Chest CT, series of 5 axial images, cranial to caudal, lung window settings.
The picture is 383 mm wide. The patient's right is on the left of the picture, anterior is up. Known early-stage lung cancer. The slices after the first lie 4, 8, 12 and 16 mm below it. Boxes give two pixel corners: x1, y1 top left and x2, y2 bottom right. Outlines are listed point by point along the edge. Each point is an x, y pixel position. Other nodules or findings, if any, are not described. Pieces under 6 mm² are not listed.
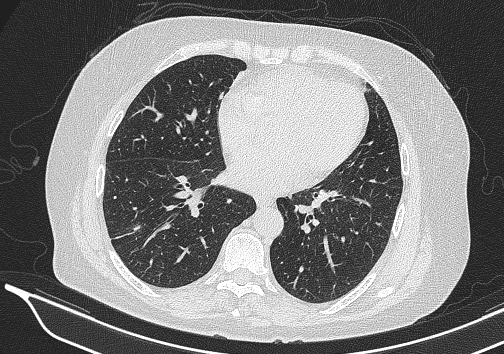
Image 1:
A nodule is seen within the lower right lung, with aerated lung around it; it measures about 9 by 6 mm here. This slice lies near the upper end of the tumor. Outline: 136,222 139,224 138,227 140,230 141,229 142,230 141,232 139,229 137,231 133,229 134,224.
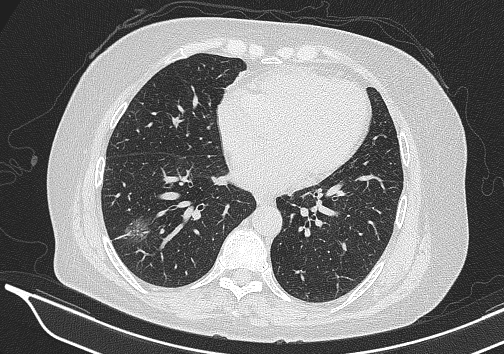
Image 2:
The nodule measures about 22 x 19 mm here. Location on the image: x1=125 y1=217 x2=151 y2=242.
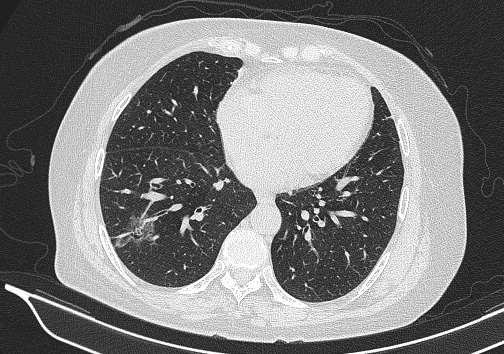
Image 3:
It measures about 27 by 26 mm on this slice. Its bounding box is x1=122 y1=210 x2=155 y2=244.
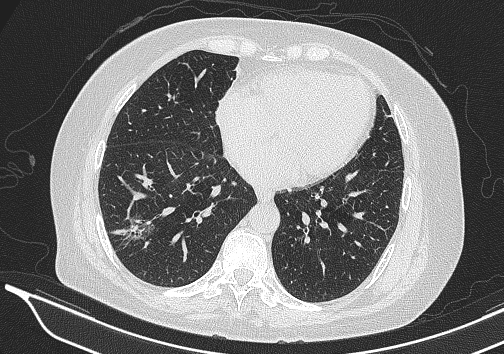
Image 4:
It measures about 25 x 24 mm on this slice. It lies within x1=121 y1=210 x2=153 y2=240.
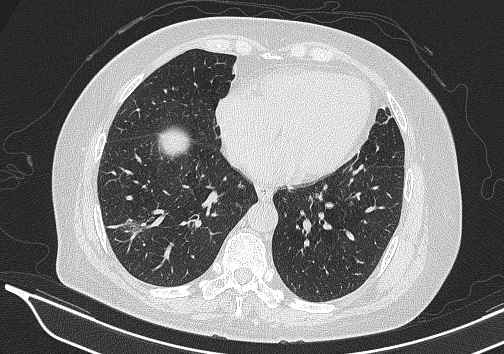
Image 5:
The nodule measures about 2.3 x 1.8 cm here. Outline: 129,219 140,226 144,224 146,226 144,230 146,232 150,230 152,233 150,235 147,233 144,235 140,233 134,238 132,242 130,242 128,240 129,236 126,233 128,229 124,226.
Conclusion: Nodule measuring 27 by 26 mm on its widest slice and 22 mm from top to bottom, volume about 5.5 mL. In keeping with the known early-stage lung cancer.